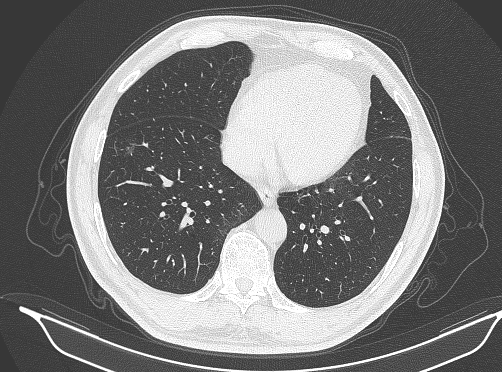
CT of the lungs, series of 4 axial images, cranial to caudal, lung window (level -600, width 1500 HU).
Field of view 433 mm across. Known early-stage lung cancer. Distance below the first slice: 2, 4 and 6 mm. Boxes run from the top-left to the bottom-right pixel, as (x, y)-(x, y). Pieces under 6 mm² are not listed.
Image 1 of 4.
Pure ground-glass nodule within the lower right lung, with aerated lung around it, about 12 by 11 mm in this plane. Location on the image: (125, 142)-(137, 155).
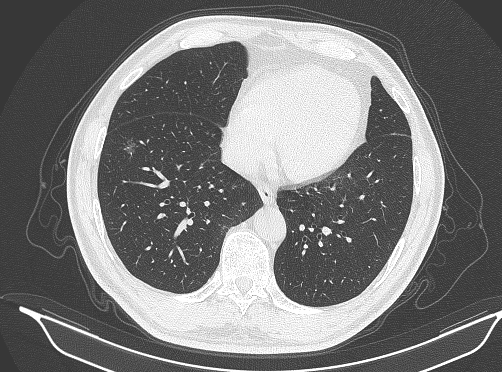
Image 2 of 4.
The ground-glass nodule measures about 1.5 x 1.2 cm here. Its bounding box is (124, 139)-(137, 155).
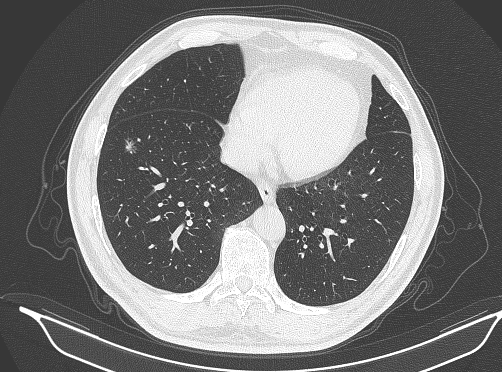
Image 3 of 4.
It measures about 14 x 11 mm on this slice. Its bounding box is (124, 138)-(135, 152).
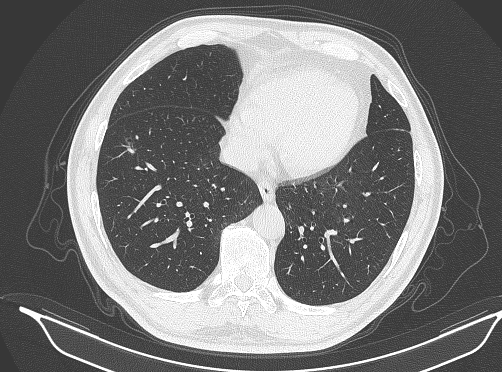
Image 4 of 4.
The ground-glass nodule measures about 1.5 x 1.0 cm here.
Summary: Ground-glass nodule measuring 15 x 12 mm on its widest slice and 10 mm from top to bottom, volume about 0.93 mL. This is the known early-stage lung cancer.